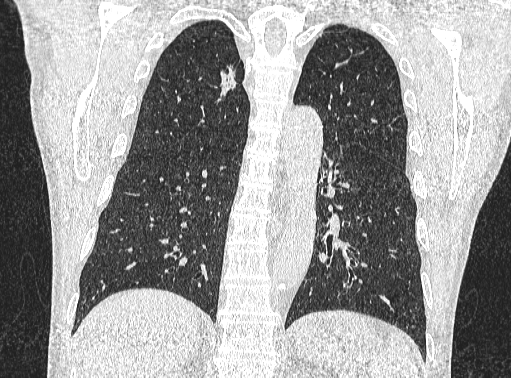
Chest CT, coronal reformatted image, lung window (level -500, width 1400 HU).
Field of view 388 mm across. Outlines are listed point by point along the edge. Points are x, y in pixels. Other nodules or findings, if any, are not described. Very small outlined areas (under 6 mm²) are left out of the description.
Nodule in the upper right lung, about 2.5 x 1.8 cm in this plane. Outline: (230, 66) (234, 68) (236, 76) (235, 80) (236, 90) (232, 90) (229, 94) (227, 92) (225, 96) (221, 96) (220, 88) (218, 87) (218, 82) (221, 79) (221, 76) (219, 75) (219, 70) (222, 70) (223, 68). Concerning for primary lung cancer.